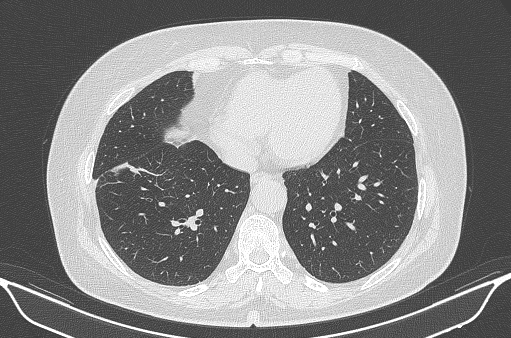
CT of the lungs, axial slice at the level of the lower lung zones, lung window (level -600, width 1600 HU).
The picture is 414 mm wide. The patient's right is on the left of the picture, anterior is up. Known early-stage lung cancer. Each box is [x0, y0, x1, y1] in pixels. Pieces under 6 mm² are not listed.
FINDINGS: Nodule in the lower right lung, surrounded by aerated lung, about 5 x 5 mm in this plane. This slice lies near the lower end of the tumor. Location on the image: [131, 170, 136, 175].